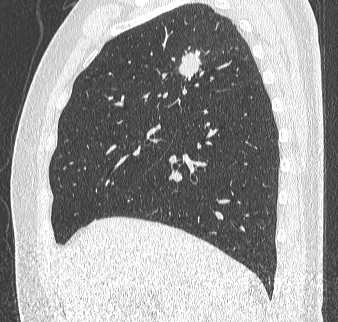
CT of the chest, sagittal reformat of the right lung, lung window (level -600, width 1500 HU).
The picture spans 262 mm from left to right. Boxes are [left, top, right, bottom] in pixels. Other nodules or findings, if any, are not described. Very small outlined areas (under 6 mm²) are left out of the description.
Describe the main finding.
There is a solid nodule in the upper right lung, surrounded by aerated lung, measuring about 22 x 17 mm on this plane. Suspicious for primary lung cancer.
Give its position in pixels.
Its bounding box is [179, 52, 201, 78].